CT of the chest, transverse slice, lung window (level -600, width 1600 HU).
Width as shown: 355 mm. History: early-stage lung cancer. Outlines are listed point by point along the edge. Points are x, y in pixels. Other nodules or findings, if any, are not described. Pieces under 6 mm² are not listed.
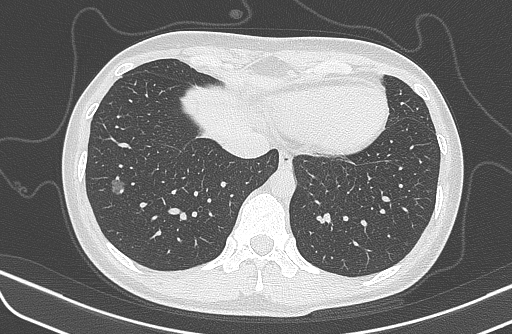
- Findings: This slice shows a pure ground-glass nodule within the lower right lung, with aerated lung around it, about 12 by 10 mm.
- Position: 115,178 118,178 125,184 124,191 120,193 116,193 113,191 111,182.
- Impression: In keeping with the known early-stage lung cancer.